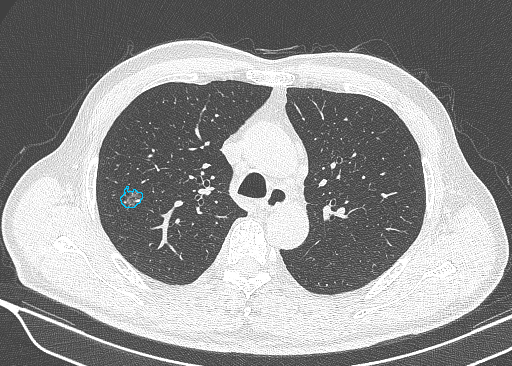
CT of the chest, axial slice at the level of the upper lung zones, lung window (level -650, width 1500 HU).
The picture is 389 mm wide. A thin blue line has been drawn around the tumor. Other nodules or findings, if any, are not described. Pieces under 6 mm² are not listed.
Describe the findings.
A nodule is seen within the upper right lung, with aerated lung around it; it measures about 1.6 x 1.5 cm here. Concerning for primary lung cancer.